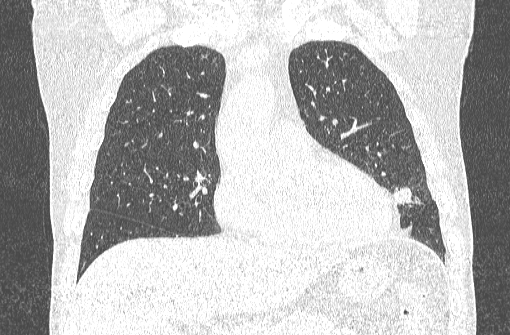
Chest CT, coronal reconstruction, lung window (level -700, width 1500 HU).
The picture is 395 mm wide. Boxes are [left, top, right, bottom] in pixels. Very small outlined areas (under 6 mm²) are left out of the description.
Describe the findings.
This plane shows a solid nodule within the lower left lung, about 19 x 17 mm. Primary lung cancer should be considered.
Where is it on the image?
Position: [395, 187, 412, 205].